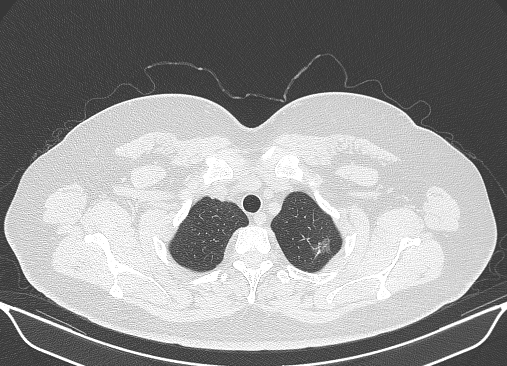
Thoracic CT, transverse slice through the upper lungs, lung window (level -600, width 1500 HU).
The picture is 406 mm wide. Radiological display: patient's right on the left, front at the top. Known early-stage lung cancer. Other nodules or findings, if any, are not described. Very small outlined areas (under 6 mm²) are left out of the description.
This slice shows a nodule in the upper left lung, surrounded by aerated lung, about 21 x 16 mm. This is the known early-stage lung cancer.